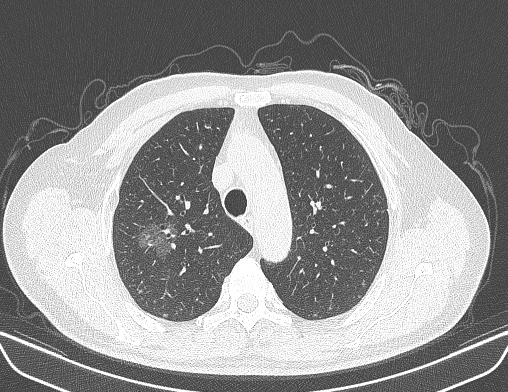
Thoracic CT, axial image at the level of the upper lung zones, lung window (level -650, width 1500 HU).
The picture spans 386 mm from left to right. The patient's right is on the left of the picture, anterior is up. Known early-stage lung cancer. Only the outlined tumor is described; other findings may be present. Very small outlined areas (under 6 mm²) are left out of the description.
Description: A mass is seen within the upper right lung, with aerated lung around it; it measures about 34 x 30 mm here.
Impression: In keeping with the known early-stage lung cancer.